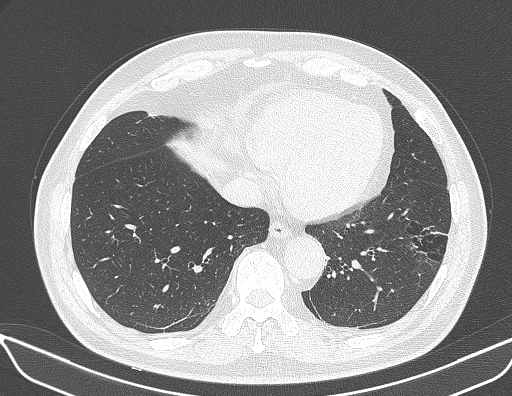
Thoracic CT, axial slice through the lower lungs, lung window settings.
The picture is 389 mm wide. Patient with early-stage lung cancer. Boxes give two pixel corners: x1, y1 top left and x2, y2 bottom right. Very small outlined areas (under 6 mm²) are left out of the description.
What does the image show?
There is a mass in the lower left lung, measuring about 37 by 29 mm on this slice. This is the known early-stage lung cancer.
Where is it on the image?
Its bounding box is x1=406 y1=224 x2=447 y2=262.